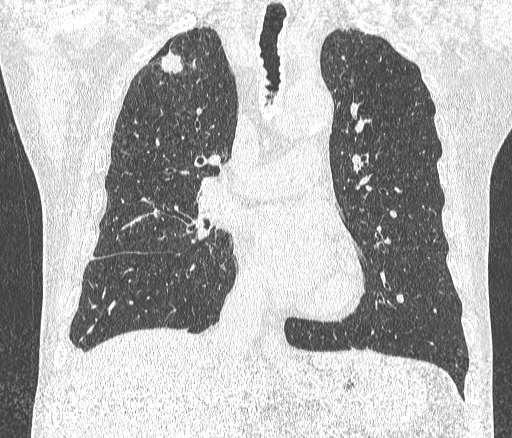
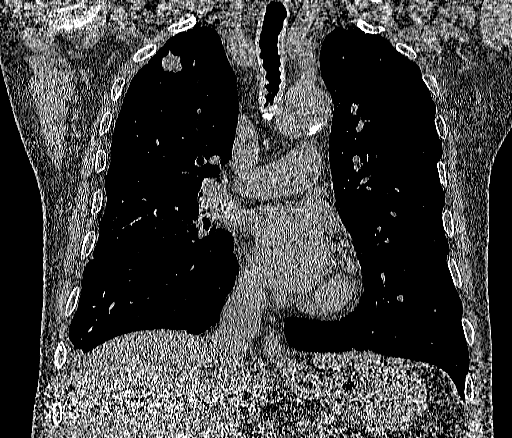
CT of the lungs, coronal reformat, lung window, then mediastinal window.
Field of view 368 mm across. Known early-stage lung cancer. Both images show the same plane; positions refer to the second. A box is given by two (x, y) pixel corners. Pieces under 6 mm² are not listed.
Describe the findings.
This plane shows a nodule within the upper right lung, with aerated lung around it, about 1.8 x 1.6 cm. This is the known early-stage lung cancer.
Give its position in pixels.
Position: (162, 51)-(183, 73).